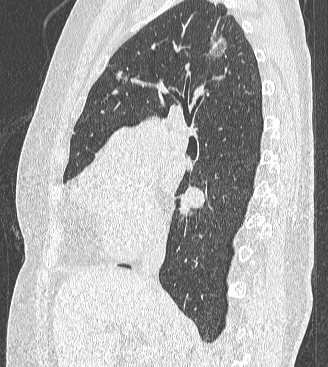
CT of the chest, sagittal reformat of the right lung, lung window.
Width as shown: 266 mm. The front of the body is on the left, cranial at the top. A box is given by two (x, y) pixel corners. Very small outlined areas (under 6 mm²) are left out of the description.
Description: Lesion in the upper right lung, surrounded by aerated lung, posteriorly, about 26 x 22 mm in this plane. Position: (207, 30)-(229, 59).
Summary: Suspicious for primary lung cancer.